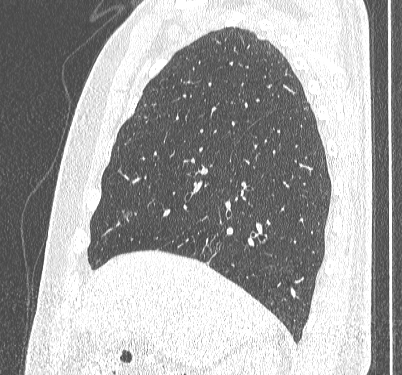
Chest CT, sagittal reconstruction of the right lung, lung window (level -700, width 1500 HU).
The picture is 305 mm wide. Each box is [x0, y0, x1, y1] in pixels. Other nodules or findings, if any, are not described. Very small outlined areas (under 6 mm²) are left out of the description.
Description: A nodule is seen within the right lung, with aerated lung around it, anteriorly; it measures about 6 x 3 mm here. This plane passes near the tumor's edge. Its bounding box is [125, 213, 128, 219].